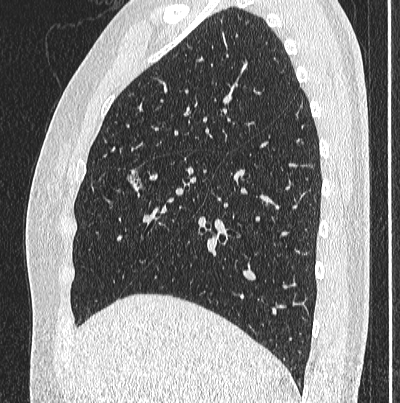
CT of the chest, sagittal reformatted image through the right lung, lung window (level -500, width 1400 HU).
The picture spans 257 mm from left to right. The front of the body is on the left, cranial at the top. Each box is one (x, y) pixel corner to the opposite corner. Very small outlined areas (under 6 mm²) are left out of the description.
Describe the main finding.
Nodule within the mid right lung, with aerated lung around it, anteriorly, about 16 x 10 mm in this plane. Suspicious for primary lung cancer.
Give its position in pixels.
Its bounding box is (127, 168) to (143, 190).